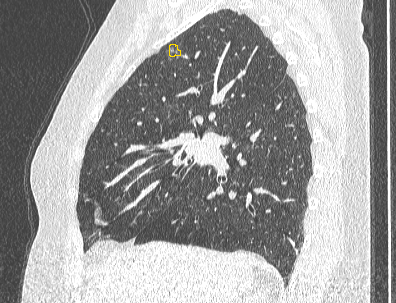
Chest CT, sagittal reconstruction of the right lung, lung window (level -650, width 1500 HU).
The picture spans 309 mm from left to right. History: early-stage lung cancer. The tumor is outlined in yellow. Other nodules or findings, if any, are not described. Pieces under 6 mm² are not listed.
Description: A nodule is seen in the upper right lung, surrounded by aerated lung, toward the front; it measures about 10 by 8 mm here.
IMPRESSION: In keeping with the known early-stage lung cancer.